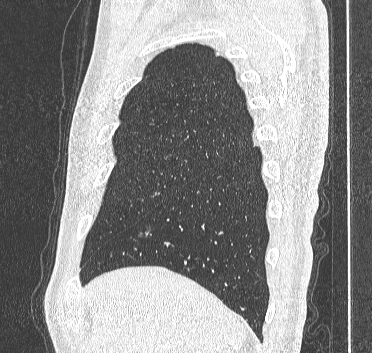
Chest CT, sagittal reconstruction through the right lung, lung window.
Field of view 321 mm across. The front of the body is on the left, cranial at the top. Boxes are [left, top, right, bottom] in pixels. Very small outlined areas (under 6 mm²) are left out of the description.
FINDINGS: There is a pure ground-glass nodule in the lower right lung, surrounded by aerated lung, measuring about 14 by 9 mm on this plane. Its bounding box is [139, 228, 150, 238].
Conclusion: Primary lung cancer should be considered.